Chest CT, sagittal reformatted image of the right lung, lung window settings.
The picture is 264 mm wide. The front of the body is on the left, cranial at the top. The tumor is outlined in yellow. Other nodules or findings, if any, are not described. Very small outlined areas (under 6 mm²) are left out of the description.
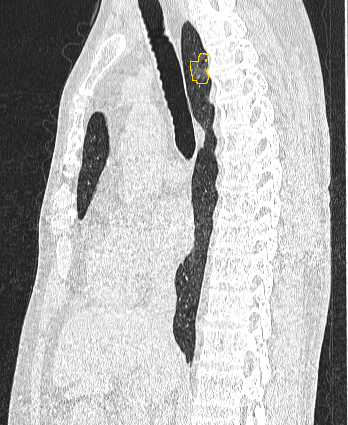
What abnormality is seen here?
Nodule in the upper right lung, about 2.3 x 1.6 cm in this plane. Primary lung cancer should be considered.